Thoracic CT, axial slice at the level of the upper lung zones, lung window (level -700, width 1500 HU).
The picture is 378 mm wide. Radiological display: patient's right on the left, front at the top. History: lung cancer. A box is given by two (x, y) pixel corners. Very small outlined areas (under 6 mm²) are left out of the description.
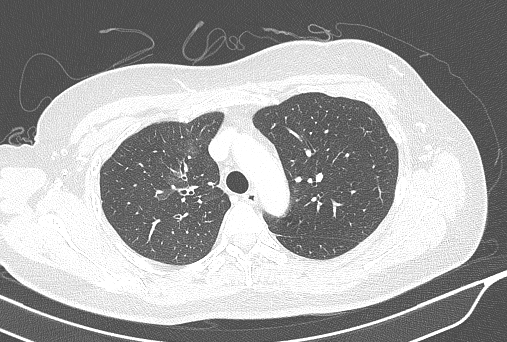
This slice shows a lesion in the upper right lung, surrounded by aerated lung, about 9 x 9 mm. This slice lies near the lower end of the tumor. Its bounding box is (160, 191)-(171, 202).